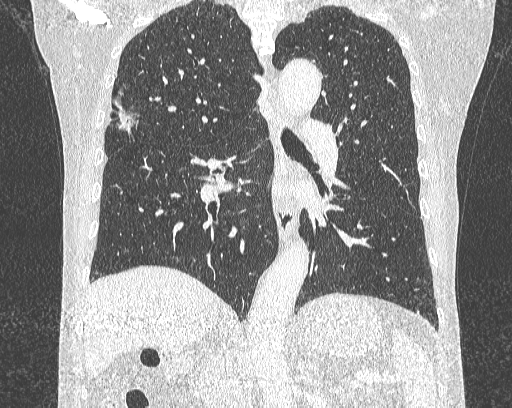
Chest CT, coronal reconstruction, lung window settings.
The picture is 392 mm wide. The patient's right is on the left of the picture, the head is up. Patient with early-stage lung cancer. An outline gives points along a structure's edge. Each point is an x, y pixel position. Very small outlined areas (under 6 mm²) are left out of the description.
A nodule is seen within the right lung, with aerated lung around it; it measures about 24 by 20 mm here. Its outline runs through (120, 106) (129, 107) (132, 106) (133, 110) (138, 116) (140, 126) (132, 134) (130, 134) (128, 131) (125, 132) (123, 130) (117, 130) (116, 120) (117, 112). In keeping with the known early-stage lung cancer.